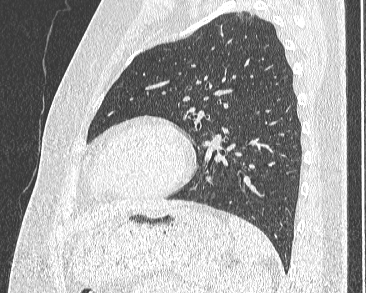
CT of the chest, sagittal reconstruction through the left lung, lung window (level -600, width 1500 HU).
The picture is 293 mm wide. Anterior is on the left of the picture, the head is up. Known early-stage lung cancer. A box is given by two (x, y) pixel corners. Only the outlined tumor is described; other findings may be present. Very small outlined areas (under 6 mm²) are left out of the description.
{"findings": "A nodule is seen within the upper left lung; it measures about 14 by 13 mm here.", "position": "It lies within (238, 10)-(253, 25).", "impression": "In keeping with the known early-stage lung cancer."}